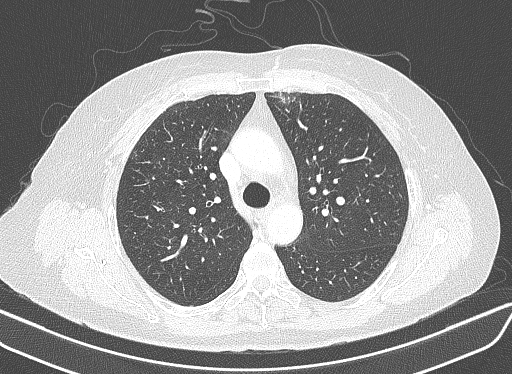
Thoracic CT, series of 4 axial images, cranial to caudal, lung window.
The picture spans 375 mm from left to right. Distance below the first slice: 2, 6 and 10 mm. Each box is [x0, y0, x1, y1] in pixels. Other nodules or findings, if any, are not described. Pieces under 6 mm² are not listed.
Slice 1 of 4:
Nodule in the right lung, surrounded by aerated lung, about 11 x 9 mm in this plane. It lies within [146, 173, 158, 186].
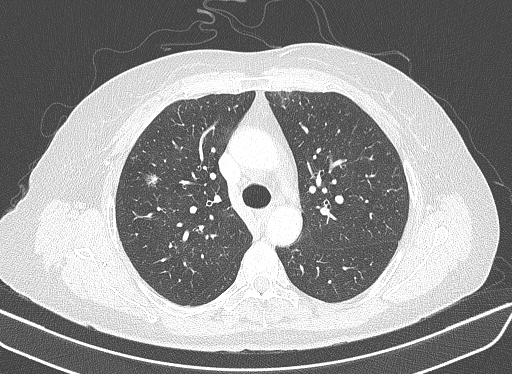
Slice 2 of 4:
It measures about 1.4 x 1.0 cm on this slice. Location on the image: [145, 172, 159, 188].
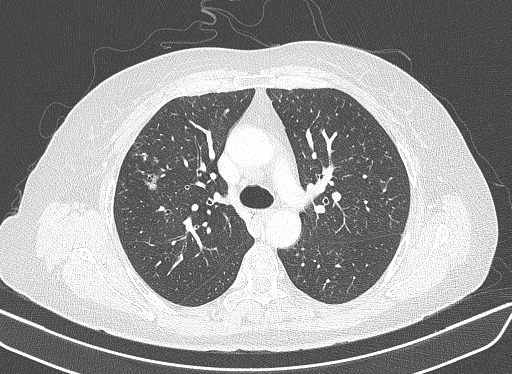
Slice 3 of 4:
The nodule measures about 1.5 x 1.3 cm here. Its bounding box is [145, 171, 161, 190].
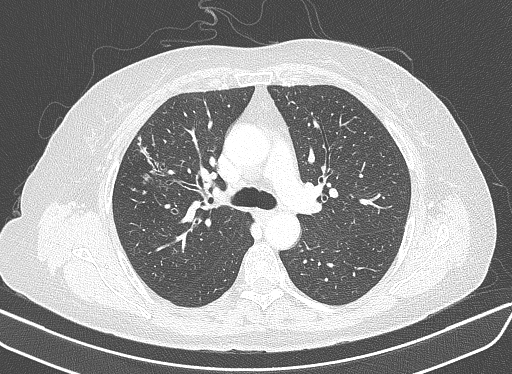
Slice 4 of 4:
It measures about 12 x 11 mm on this slice. Its bounding box is [144, 171, 159, 184].
IMPRESSION: The nodule measures 1.5 x 1.3 cm at its widest and spans 12 mm craniocaudally. Suspicious for primary lung cancer.